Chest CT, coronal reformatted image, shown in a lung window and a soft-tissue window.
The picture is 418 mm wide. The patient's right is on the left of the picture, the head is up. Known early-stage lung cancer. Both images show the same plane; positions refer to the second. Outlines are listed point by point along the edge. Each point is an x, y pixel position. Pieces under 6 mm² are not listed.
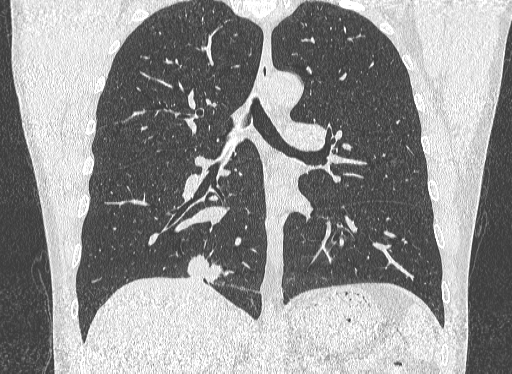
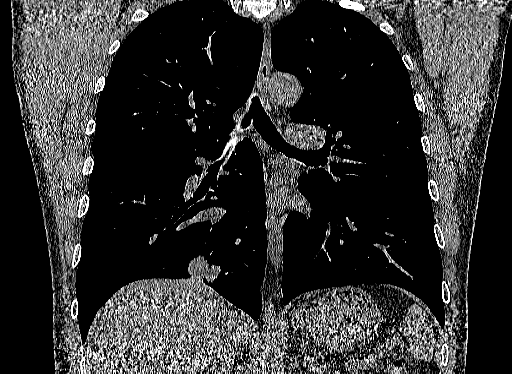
On this image: A solid mass is seen within the lower right lung; it measures about 32 by 24 mm here. It has a median CT number of about 15 HU. Its outline runs through 196,254 207,255 209,259 212,261 213,265 214,263 219,263 220,266 223,268 223,271 220,272 219,275 216,277 215,282 208,283 205,281 204,277 197,276 194,277 185,271 185,268 189,265 189,261.
IMPRESSION: This is the known early-stage lung cancer.